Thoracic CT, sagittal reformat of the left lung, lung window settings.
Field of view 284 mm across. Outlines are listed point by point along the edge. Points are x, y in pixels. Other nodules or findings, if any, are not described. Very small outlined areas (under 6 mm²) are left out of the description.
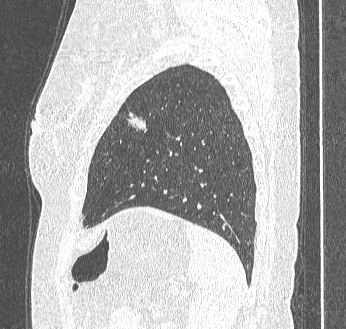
Description: This plane shows a solid nodule within the mid left lung, with aerated lung around it, anteriorly, about 2.0 x 1.4 cm. Its outline runs through 131,111 135,113 136,112 139,113 139,116 143,119 146,126 146,128 143,131 141,129 139,129 137,131 136,129 128,125 127,117 128,113.
Conclusion: Primary lung cancer should be considered.